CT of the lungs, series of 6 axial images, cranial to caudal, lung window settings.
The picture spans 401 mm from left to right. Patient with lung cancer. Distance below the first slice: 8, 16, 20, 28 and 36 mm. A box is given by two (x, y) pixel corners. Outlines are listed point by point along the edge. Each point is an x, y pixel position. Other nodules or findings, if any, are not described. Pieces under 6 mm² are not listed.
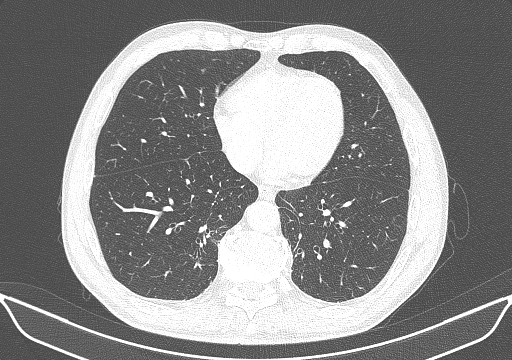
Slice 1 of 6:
Lesion in the lower right lung, posteriorly, about 14 by 9 mm in this plane. This slice lies near the upper end of the tumor. Position: (209, 229)-(221, 244).
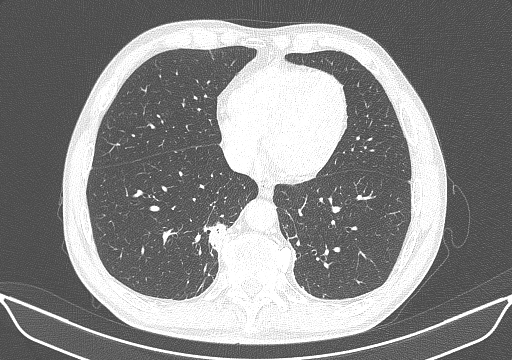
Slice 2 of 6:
It measures about 27 x 18 mm on this slice. The tumor is larger on the slices below. Location on the image: (205, 221)-(226, 254).
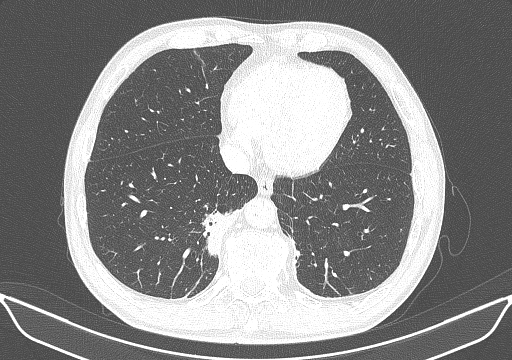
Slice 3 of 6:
At this level it is about 43 x 32 mm. Outline: (208, 203) (215, 204) (217, 209) (223, 207) (229, 211) (234, 211) (236, 214) (235, 219) (224, 230) (219, 242) (218, 252) (214, 256) (208, 254) (207, 243) (204, 239) (204, 235) (198, 230) (198, 223) (205, 217) (206, 205).
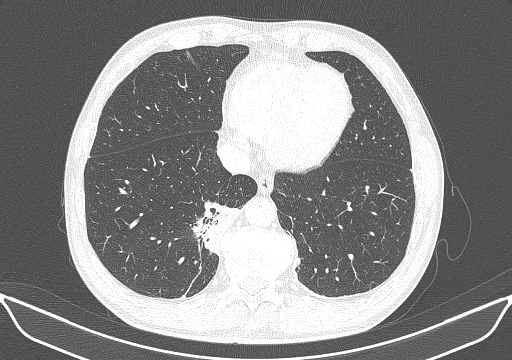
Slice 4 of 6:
Solid mass within the lower right lung, about 43 by 29 mm in this plane. It lies within (196, 201)-(241, 254).
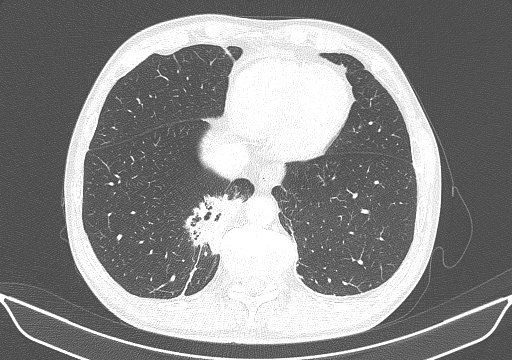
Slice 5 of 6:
It measures about 51 by 39 mm on this slice. Location on the image: (185, 193)-(241, 251).
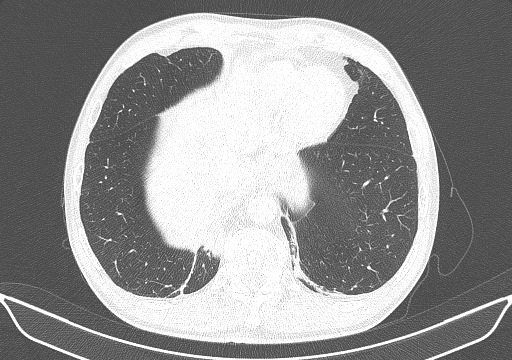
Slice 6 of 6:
There is a lesion in the lower right lung, toward the back, measuring about 11 by 7 mm on this slice. This slice lies near the lower end of the tumor. Location on the image: (204, 237)-(212, 250).
Conclusion: The solid mass measures 5.1 x 3.9 cm at its widest and spans 39 mm craniocaudally. This is the known lung cancer.